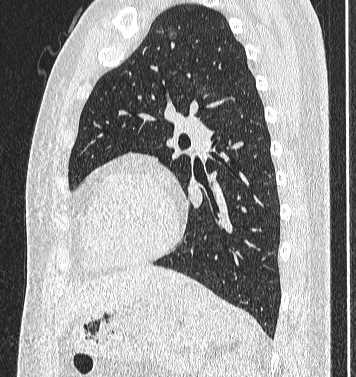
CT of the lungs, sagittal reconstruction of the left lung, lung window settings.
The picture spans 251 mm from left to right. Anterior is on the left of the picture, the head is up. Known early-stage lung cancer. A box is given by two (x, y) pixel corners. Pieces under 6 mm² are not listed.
{"findings": "Nodule within the upper left lung, with aerated lung around it, about 9 x 8 mm in this plane.", "position": "Its bounding box is (168, 28)-(178, 37).", "impression": "In keeping with the known early-stage lung cancer."}